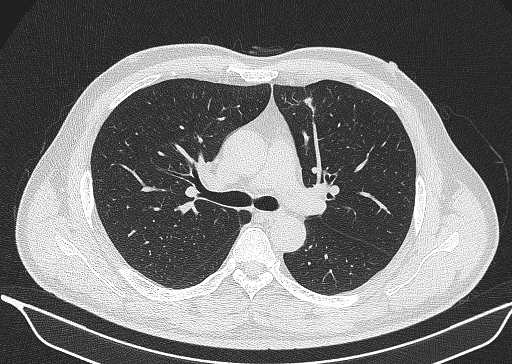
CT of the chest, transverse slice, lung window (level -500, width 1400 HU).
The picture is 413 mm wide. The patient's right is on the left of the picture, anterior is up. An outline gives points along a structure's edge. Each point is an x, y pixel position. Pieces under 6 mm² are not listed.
On this image: There is a nodule within the left lung, with aerated lung around it, anteriorly, measuring about 14 x 10 mm on this slice. Its edge follows (309, 96) (312, 97) (316, 103) (315, 105) (316, 108) (313, 111) (306, 108) (302, 102) (304, 98).
IMPRESSION: Primary lung cancer should be considered.